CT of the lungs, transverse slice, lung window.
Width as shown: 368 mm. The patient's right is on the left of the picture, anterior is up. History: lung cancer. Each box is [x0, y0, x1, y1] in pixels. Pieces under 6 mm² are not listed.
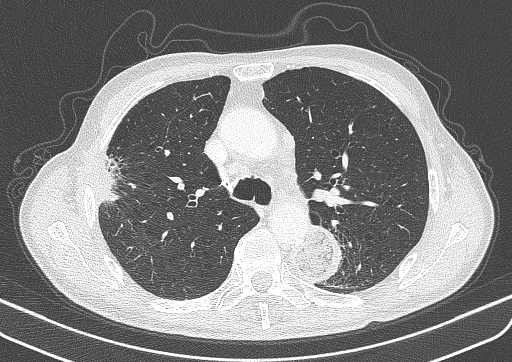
FINDINGS: There is a mass within the right lung, measuring about 35 x 22 mm on this slice. Position: [99, 156, 123, 203].
Impression: In keeping with the known lung cancer.